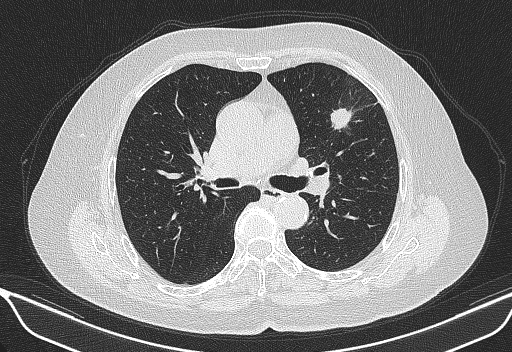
CT of the lungs, transverse slice at the level of the middle lung zones, lung window.
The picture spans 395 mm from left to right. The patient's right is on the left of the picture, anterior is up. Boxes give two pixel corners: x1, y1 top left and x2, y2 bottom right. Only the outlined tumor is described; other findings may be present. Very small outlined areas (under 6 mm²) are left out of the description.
On this image: A solid nodule is seen in the mid left lung, surrounded by aerated lung, anteriorly; it measures about 22 x 19 mm here. Position: x1=330 y1=107 x2=351 y2=134.
IMPRESSION: Suspicious for primary lung cancer.